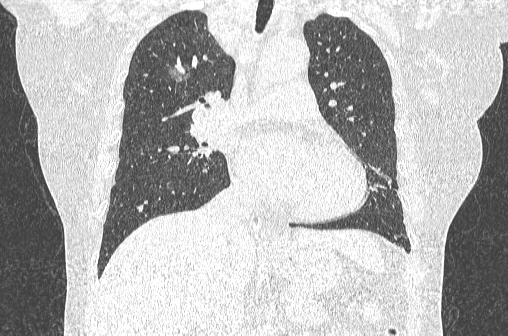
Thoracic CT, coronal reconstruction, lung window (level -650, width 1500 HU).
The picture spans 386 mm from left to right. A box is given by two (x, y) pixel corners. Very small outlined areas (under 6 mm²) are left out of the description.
A nodule is seen in the upper right lung, surrounded by aerated lung; it measures about 19 x 18 mm here. Position: (169, 62)-(191, 83). Primary lung cancer should be considered.